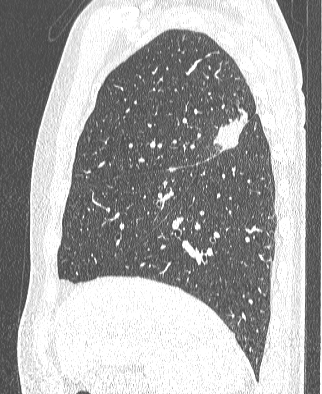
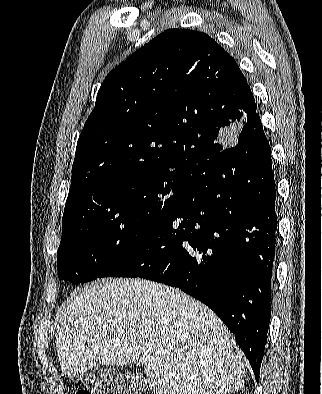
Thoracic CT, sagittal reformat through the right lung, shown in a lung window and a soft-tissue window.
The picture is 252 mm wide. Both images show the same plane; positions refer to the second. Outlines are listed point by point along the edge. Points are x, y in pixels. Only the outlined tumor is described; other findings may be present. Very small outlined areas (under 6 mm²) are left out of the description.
FINDINGS: There is a solid mass in the right lung, surrounded by aerated lung, toward the back, measuring about 39 by 21 mm on this plane. It has a median CT number of about 25 HU. Its edge follows 236,114 248,114 248,121 244,125 237,138 238,146 226,151 225,154 220,154 220,149 217,145 213,144 213,141 219,132 219,128 225,123 229,124 230,119 233,119.
IMPRESSION: Primary lung cancer should be considered.